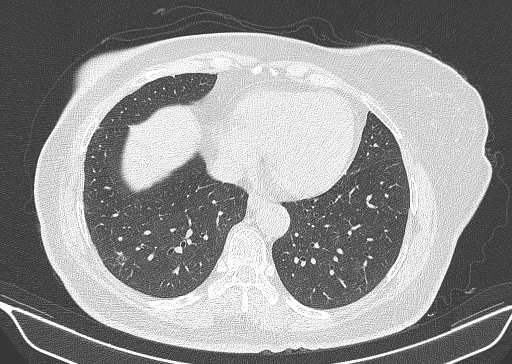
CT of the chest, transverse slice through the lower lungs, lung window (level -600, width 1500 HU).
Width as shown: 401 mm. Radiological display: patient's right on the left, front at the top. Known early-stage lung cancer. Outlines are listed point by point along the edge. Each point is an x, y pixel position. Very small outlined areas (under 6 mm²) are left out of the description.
On this image: Nodule within the lower right lung, with aerated lung around it, posteriorly, about 1.3 x 1.0 cm in this plane. Outline: 120,251 128,256 129,261 127,263 121,264 117,262 115,255 116,253.
Summary: This is the known early-stage lung cancer.